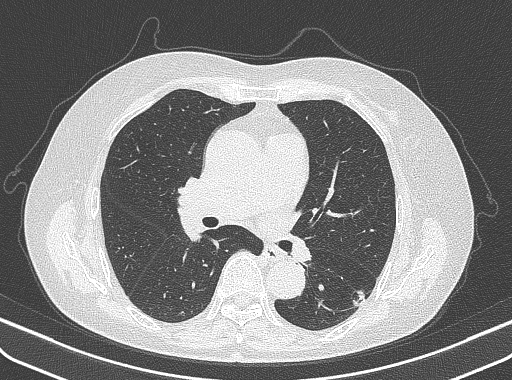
CT of the chest, transverse slice through the mid lungs, lung window (level -600, width 1500 HU).
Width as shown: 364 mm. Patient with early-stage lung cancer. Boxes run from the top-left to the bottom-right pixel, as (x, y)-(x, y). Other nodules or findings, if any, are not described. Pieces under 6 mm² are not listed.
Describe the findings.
A nodule is seen in the mid left lung, toward the back; it measures about 1.4 x 1.2 cm here. In keeping with the known early-stage lung cancer.
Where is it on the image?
Position: (352, 289)-(366, 307).